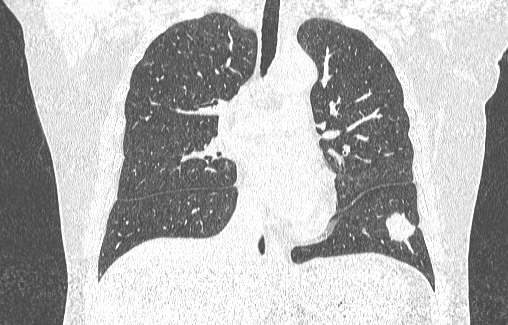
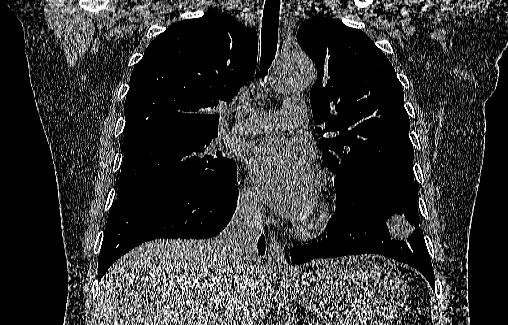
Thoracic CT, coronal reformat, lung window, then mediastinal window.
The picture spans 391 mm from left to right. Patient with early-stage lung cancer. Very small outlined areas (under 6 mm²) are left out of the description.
Findings: There is a solid nodule in the lower left lung, surrounded by aerated lung, measuring about 26 by 21 mm on this plane.
IMPRESSION: In keeping with the known early-stage lung cancer.